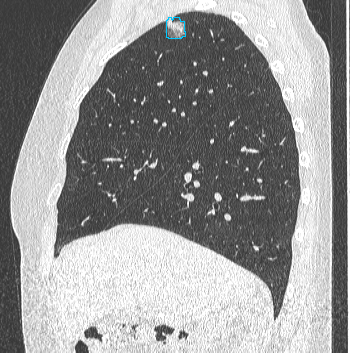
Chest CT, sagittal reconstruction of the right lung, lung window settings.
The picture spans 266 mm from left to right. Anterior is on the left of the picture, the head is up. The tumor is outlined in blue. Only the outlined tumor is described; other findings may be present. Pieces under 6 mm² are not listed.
Solid nodule in the upper right lung, about 1.8 x 1.7 cm in this plane. Suspicious for primary lung cancer.